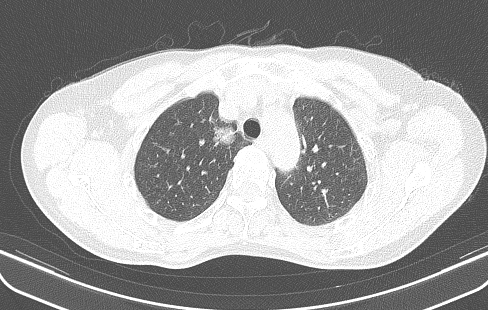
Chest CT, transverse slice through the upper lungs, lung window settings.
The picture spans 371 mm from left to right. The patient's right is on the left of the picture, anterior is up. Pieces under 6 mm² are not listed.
This slice shows a nodule within the upper right lung, about 2.0 x 2.0 cm. Concerning for primary lung cancer.